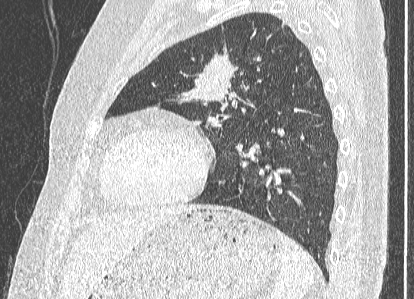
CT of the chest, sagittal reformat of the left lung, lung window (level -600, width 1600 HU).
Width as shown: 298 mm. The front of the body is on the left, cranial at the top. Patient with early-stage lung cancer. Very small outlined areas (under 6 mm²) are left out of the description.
A solid mass is seen within the left lung; it measures about 3.8 x 2.7 cm here. In keeping with the known early-stage lung cancer.